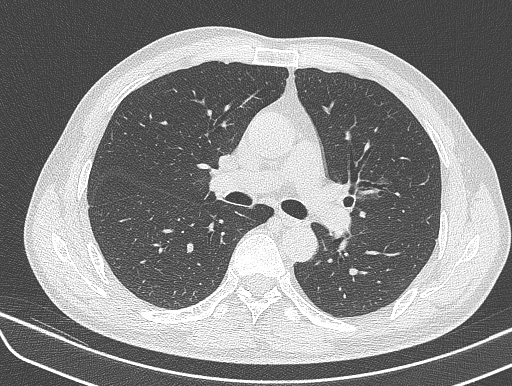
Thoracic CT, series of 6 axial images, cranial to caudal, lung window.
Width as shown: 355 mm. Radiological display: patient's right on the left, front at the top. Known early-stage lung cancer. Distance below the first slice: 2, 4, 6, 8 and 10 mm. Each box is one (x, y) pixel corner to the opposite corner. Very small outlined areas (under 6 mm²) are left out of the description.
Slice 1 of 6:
This slice shows a pure ground-glass nodule in the mid left lung, surrounded by aerated lung, about 2.2 x 1.4 cm. Location on the image: (361, 176) to (386, 200).
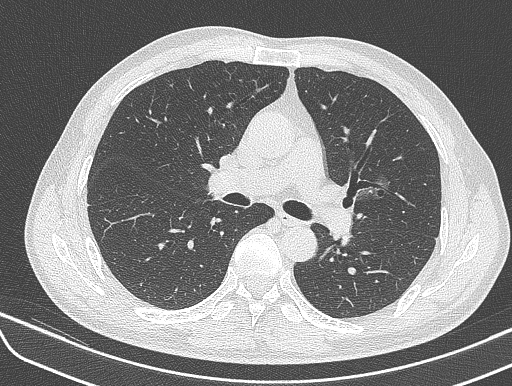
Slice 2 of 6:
It measures about 23 x 16 mm on this slice. Location on the image: (359, 175) to (388, 202).
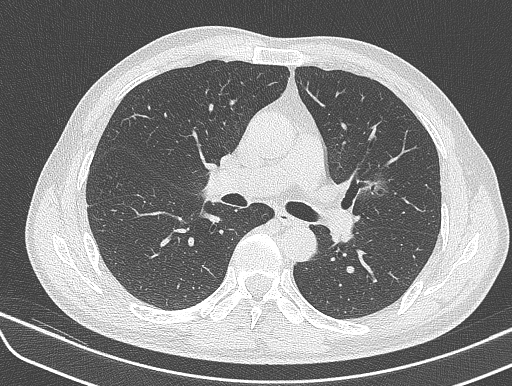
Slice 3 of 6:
At this level it is about 22 by 16 mm. Its bounding box is (361, 174) to (386, 200).
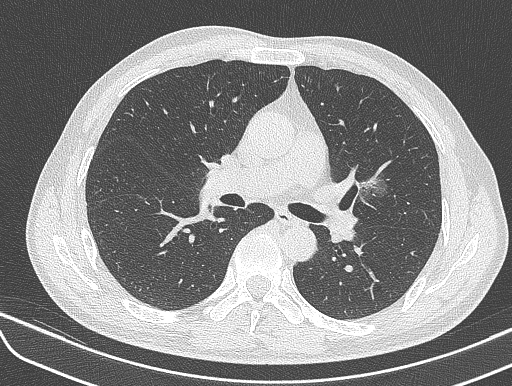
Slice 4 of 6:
The ground-glass nodule measures about 2.2 x 1.7 cm here. Location on the image: (360, 176) to (386, 200).
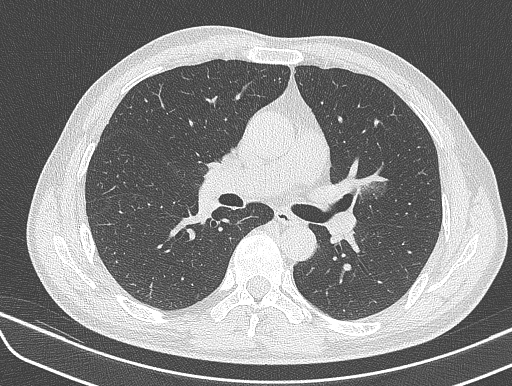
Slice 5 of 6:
A ground-glass nodule is seen within the mid left lung; it measures about 2.1 x 1.6 cm here. Position: (361, 177) to (386, 200).
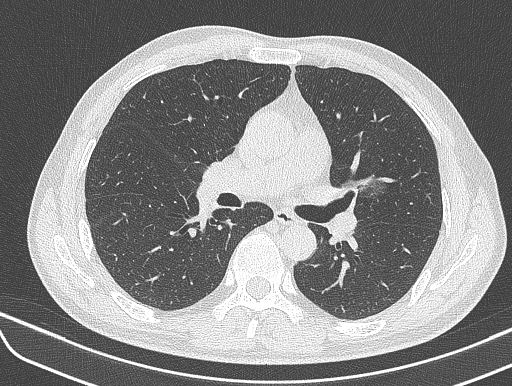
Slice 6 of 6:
This slice shows a ground-glass nodule in the mid left lung, surrounded by aerated lung, about 20 x 13 mm. Location on the image: (362, 179) to (386, 197).
Summary: Ground-glass nodule measuring 23 x 16 mm on its widest slice and 19 mm from top to bottom, volume about 3.1 mL. This is the known early-stage lung cancer.